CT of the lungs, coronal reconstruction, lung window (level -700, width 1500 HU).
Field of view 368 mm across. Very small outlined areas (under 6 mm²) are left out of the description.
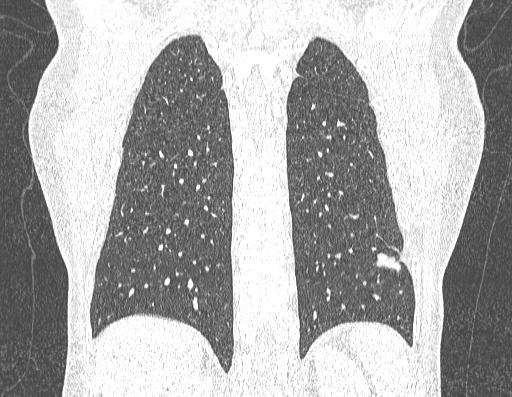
On this image: There is a solid nodule in the lower left lung, surrounded by aerated lung, measuring about 2.1 x 1.5 cm on this plane.
Conclusion: Concerning for primary lung cancer.